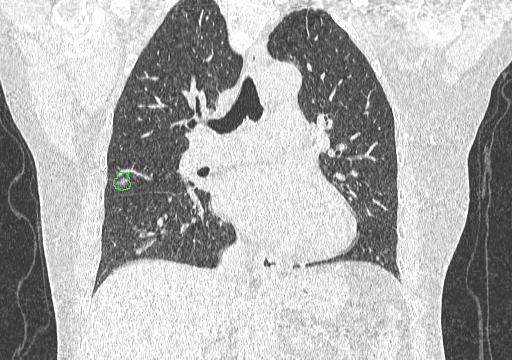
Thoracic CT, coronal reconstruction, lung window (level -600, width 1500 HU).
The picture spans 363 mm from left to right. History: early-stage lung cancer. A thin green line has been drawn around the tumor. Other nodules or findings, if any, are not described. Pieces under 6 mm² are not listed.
Findings: A nodule is seen within the right lung, with aerated lung around it; it measures about 1.2 x 1.2 cm here.
IMPRESSION: In keeping with the known early-stage lung cancer.